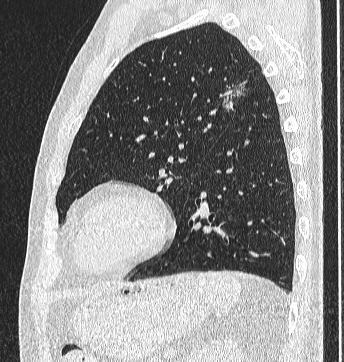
CT of the lungs, sagittal reformat through the left lung, lung window settings.
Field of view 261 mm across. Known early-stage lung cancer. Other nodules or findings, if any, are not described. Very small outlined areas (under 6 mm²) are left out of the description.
Description: Nodule within the upper left lung, with aerated lung around it, toward the back, about 23 x 16 mm in this plane.
Impression: In keeping with the known early-stage lung cancer.